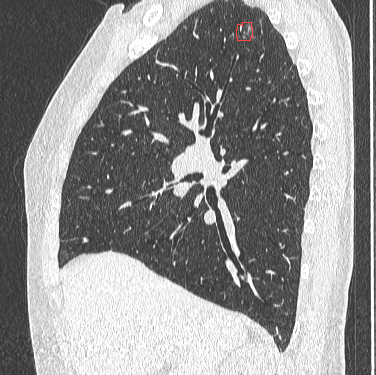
CT of the chest, sagittal reconstruction through the right lung, lung window.
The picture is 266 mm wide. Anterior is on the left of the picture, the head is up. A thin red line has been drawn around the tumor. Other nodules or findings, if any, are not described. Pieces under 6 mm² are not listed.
FINDINGS: Nodule within the upper right lung, with aerated lung around it, about 15 by 13 mm in this plane.
IMPRESSION: Concerning for primary lung cancer.